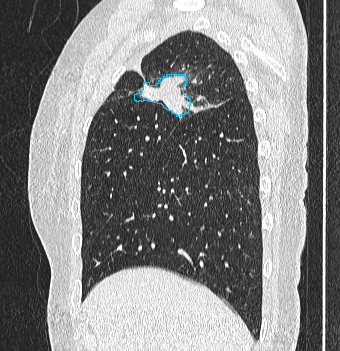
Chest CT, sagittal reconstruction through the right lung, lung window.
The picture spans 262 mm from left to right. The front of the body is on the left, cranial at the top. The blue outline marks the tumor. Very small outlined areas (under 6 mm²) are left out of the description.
This plane shows a mass in the right lung, surrounded by aerated lung, about 43 by 32 mm. Primary lung cancer should be considered.